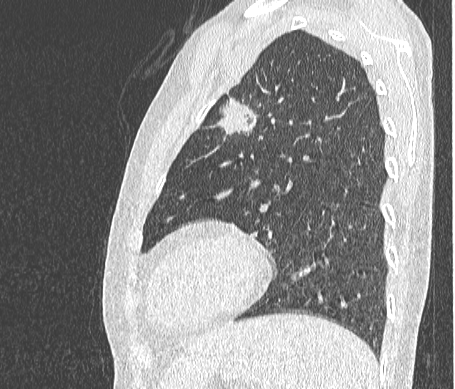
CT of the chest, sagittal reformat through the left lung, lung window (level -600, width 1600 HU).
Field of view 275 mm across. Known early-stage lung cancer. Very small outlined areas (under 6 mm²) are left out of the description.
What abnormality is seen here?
There is a solid nodule within the left lung, with aerated lung around it, anteriorly, measuring about 2.6 x 2.5 cm on this plane. This is the known early-stage lung cancer.